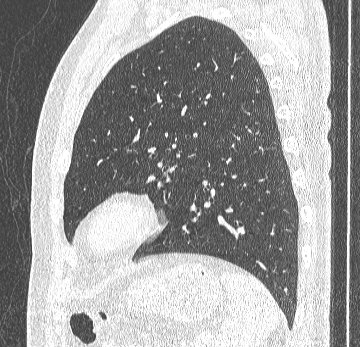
CT of the chest, sagittal reconstruction through the left lung, lung window settings.
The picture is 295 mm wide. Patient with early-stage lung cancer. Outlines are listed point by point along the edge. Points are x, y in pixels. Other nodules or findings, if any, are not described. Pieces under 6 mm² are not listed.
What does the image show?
This plane shows a nodule within the mid left lung, with aerated lung around it, toward the front, about 7 x 6 mm. This plane passes near the tumor's edge.
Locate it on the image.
Its outline runs through 130,146 133,148 133,150 132,149 128,153 126,151 126,148 129,148.